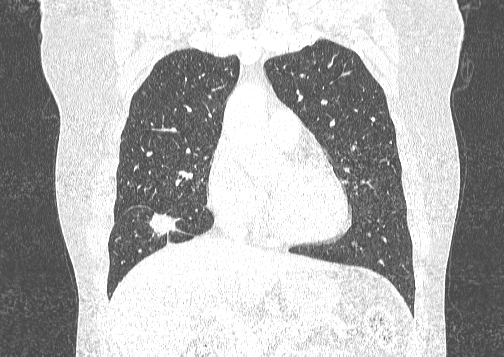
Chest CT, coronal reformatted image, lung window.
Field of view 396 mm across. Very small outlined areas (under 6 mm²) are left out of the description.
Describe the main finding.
Solid nodule within the lower right lung, with aerated lung around it, about 22 x 21 mm in this plane. Concerning for primary lung cancer.